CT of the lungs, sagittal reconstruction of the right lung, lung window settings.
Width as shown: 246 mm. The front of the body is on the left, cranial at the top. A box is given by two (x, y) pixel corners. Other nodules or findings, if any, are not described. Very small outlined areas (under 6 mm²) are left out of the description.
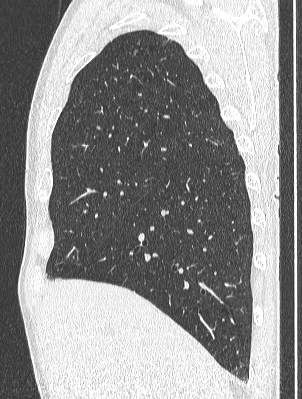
- Findings: There is a lesion within the upper right lung, measuring about 8 x 6 mm on this plane. Only the margin of the tumor lies in this plane.
- Position: (162, 38)-(171, 43).